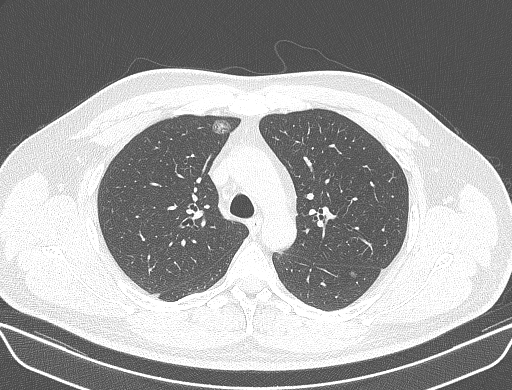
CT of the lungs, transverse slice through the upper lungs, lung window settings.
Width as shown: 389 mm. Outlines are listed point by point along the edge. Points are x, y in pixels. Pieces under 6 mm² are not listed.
Description: Nodule within the upper right lung, anteriorly, about 1.5 x 1.2 cm in this plane. Its outline runs through (218, 119) (222, 120) (224, 119) (230, 125) (228, 131) (225, 133) (220, 134) (212, 130) (211, 127) (214, 121).
IMPRESSION: Concerning for primary lung cancer.